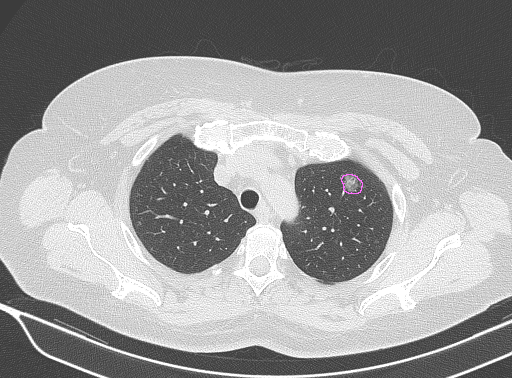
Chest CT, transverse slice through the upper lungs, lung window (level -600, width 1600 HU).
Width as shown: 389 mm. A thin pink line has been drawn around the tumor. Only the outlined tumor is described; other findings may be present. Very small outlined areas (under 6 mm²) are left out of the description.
On this image: This slice shows a nodule in the upper left lung, surrounded by aerated lung, about 17 by 14 mm.
Summary: Primary lung cancer should be considered.